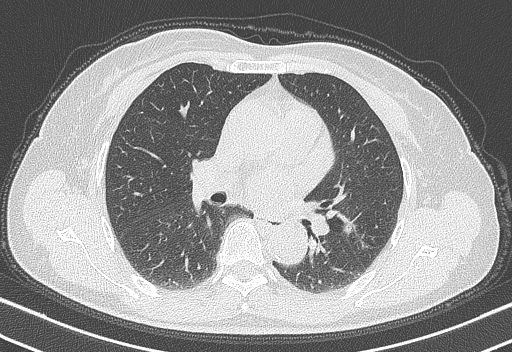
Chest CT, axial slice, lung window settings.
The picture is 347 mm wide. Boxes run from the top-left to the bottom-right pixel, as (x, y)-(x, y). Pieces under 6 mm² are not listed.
FINDINGS: There is a solid nodule within the mid left lung, with aerated lung around it, toward the back, measuring about 12 by 9 mm on this slice. Its bounding box is (343, 219)-(355, 235).
Impression: Primary lung cancer should be considered.